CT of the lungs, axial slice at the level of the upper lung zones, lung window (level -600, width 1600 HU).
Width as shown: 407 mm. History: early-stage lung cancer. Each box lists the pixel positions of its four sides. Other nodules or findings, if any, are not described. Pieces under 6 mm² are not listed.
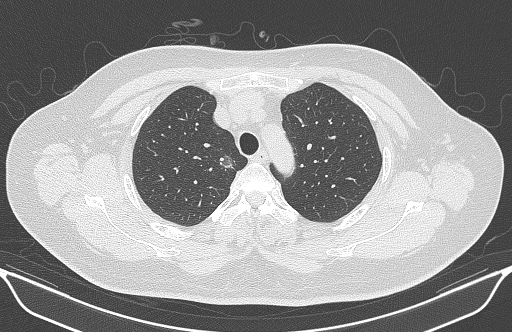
{"findings": "Nodule in the upper right lung, about 1.2 x 1.0 cm in this plane.", "position": "It lies within left=220, top=156, right=233, bottom=168.", "impression": "In keeping with the known early-stage lung cancer."}